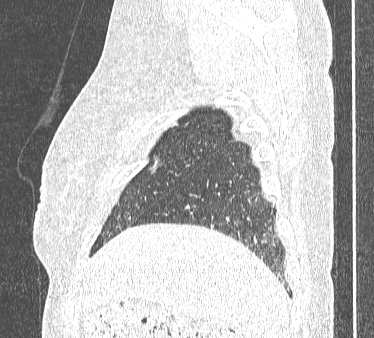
CT of the lungs, sagittal reformat through the right lung, lung window (level -700, width 1500 HU).
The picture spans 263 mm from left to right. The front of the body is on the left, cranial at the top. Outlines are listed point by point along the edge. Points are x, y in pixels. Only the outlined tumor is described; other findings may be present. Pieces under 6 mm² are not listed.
- Findings: Nodule within the right lung, with aerated lung around it, about 13 by 7 mm in this plane.
- Position: Its outline runs through 156,156 157,158 160,159 161,164 154,173 151,173 150,168 154,163.
- Impression: Suspicious for primary lung cancer.